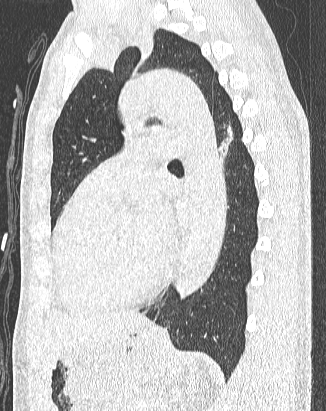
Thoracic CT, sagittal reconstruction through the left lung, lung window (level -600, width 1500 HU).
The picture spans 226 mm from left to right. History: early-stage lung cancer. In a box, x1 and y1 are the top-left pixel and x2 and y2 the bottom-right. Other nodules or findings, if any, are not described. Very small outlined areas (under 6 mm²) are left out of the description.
{"findings": "Nodule within the mid left lung, toward the back, about 18 x 9 mm in this plane.", "position": "It lies within x1=219 y1=134 x2=232 y2=159.", "impression": "In keeping with the known early-stage lung cancer."}